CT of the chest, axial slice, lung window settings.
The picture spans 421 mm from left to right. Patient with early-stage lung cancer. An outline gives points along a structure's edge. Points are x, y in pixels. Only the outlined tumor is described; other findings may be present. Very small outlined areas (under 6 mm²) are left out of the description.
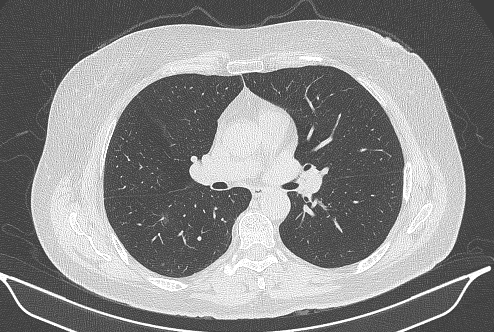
FINDINGS: A ground-glass nodule is seen in the mid right lung, surrounded by aerated lung, posteriorly; it measures about 9 by 9 mm here. Its edge follows (162, 213) (169, 213) (168, 220) (166, 221) (162, 220) (161, 217).
Summary: This is the known early-stage lung cancer.